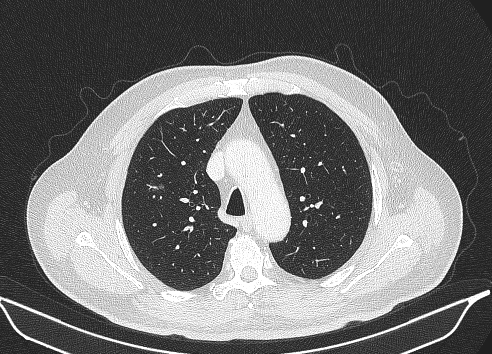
Chest CT, series of 5 axial images, cranial to caudal, lung window (level -500, width 1400 HU).
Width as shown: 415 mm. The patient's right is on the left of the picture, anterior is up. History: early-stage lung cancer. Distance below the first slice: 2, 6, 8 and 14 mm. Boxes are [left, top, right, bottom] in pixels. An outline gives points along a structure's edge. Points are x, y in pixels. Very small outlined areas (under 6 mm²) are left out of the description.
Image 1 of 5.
There is a nodule within the right lung, with aerated lung around it, measuring about 9 by 5 mm on this slice. This slice lies near the upper end of the tumor. Position: [153, 184, 163, 188].
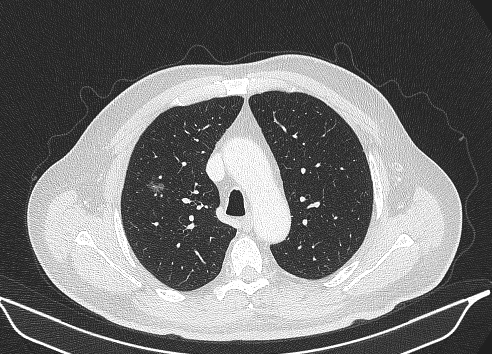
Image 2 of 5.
It measures about 1.5 x 1.1 cm on this slice. It lies within [148, 182, 164, 193].
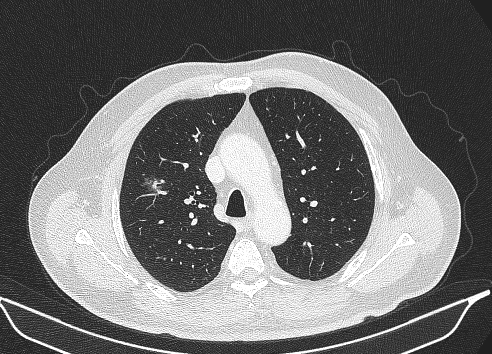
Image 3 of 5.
It measures about 19 by 16 mm on this slice. Location on the image: [144, 177, 163, 196].
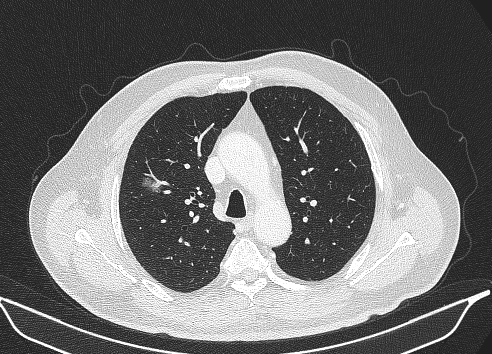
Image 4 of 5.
At this level it is about 1.9 x 1.4 cm. It lies within [142, 177, 163, 195].
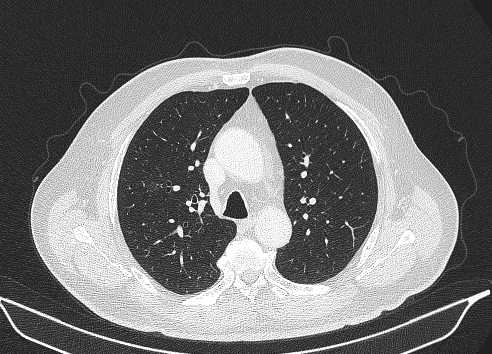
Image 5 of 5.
The nodule measures about 12 by 8 mm here. The tumor is larger on the slices above. Outline: 153,182 156,183 155,185 157,187 156,191 158,192 156,193 154,192 152,186 146,186 147,184 151,185.
Summary: The nodule measures 19 x 14 mm at its widest and spans 18 mm craniocaudally. This is the known early-stage lung cancer.